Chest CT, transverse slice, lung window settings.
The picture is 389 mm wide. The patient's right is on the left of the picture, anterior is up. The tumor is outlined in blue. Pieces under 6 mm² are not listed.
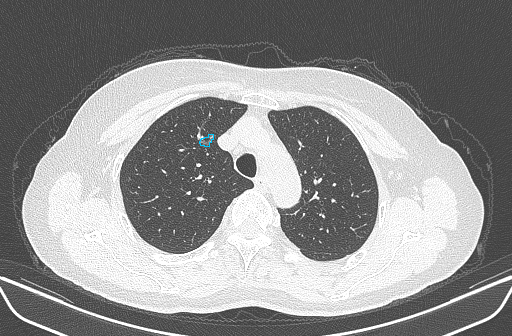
- Findings: Nodule in the upper right lung, surrounded by aerated lung, anteriorly, about 12 by 7 mm in this plane.
- Impression: Primary lung cancer should be considered.